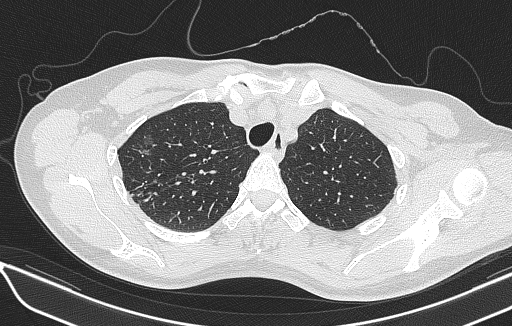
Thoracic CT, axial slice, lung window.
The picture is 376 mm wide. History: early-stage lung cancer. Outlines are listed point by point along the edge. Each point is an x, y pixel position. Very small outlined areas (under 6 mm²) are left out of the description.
There is a nodule within the upper right lung, with aerated lung around it, measuring about 1.1 x 1.1 cm on this slice. Outline: (143, 143) (152, 151) (150, 155) (147, 155) (145, 157) (138, 151) (140, 146). In keeping with the known early-stage lung cancer.